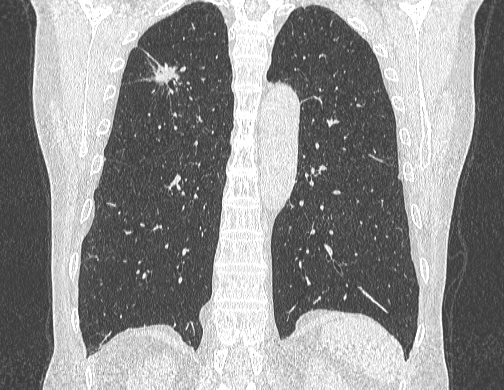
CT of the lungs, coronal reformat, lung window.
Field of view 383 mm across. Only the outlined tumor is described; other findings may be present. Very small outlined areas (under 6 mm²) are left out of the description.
This plane shows a solid nodule within the upper right lung, with aerated lung around it, about 28 by 19 mm. Concerning for primary lung cancer.